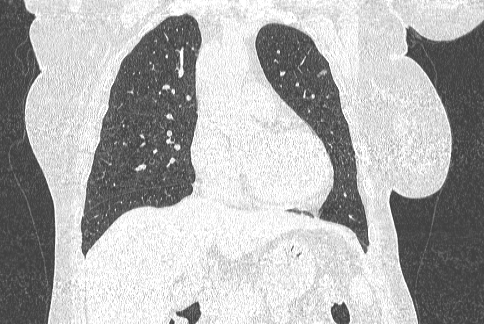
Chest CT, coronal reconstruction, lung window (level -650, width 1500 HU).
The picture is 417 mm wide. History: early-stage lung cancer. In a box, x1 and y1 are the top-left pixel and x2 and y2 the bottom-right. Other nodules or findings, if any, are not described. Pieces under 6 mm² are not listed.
This plane shows a nodule within the upper left lung, with aerated lung around it, about 12 x 8 mm. Location on the image: x1=316 y1=70 x2=328 y2=78. This is the known early-stage lung cancer.